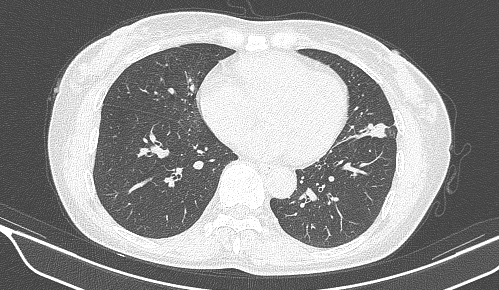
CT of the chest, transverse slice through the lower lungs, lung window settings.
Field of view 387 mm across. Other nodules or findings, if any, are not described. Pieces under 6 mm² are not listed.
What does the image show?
This slice shows a nodule within the lower left lung, with aerated lung around it, about 1.8 x 1.4 cm. Concerning for primary lung cancer.